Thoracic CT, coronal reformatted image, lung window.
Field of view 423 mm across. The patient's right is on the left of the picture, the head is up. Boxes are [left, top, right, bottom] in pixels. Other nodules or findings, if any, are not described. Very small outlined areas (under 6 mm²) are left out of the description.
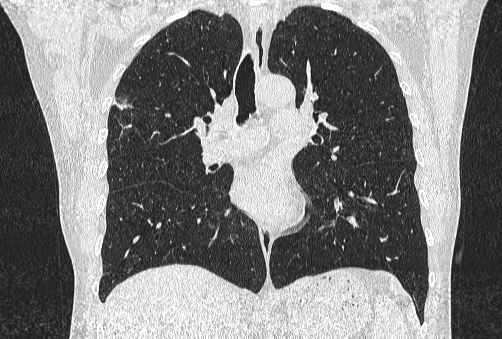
On this image: A nodule is seen in the right lung, surrounded by aerated lung; it measures about 9 x 5 mm here. This plane passes near the tumor's edge. It lies within [121, 100, 131, 104].